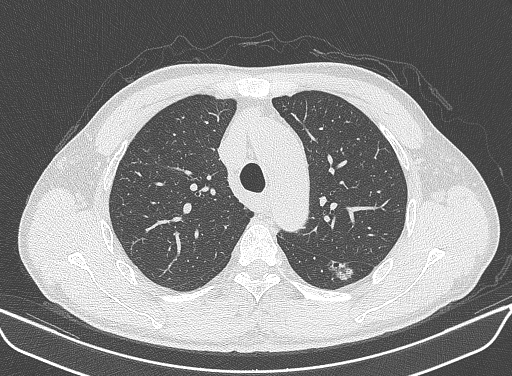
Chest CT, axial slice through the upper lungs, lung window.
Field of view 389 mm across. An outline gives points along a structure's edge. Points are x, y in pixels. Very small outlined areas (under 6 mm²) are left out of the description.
There is a nodule within the upper left lung, with aerated lung around it, posteriorly, measuring about 22 by 15 mm on this slice. Its outline runs through 329,261 339,261 349,264 350,268 353,271 352,276 345,280 334,277 328,265. Concerning for primary lung cancer.